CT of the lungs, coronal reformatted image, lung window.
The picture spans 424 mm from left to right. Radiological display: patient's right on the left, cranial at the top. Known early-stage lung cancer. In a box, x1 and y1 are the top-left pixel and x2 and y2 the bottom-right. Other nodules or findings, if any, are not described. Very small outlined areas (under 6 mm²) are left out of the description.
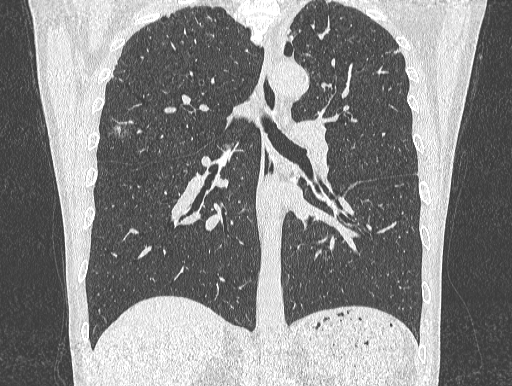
FINDINGS: Nodule in the mid right lung, surrounded by aerated lung, about 16 x 14 mm in this plane. It lies within x1=114 y1=123 x2=130 y2=140.
Impression: In keeping with the known early-stage lung cancer.